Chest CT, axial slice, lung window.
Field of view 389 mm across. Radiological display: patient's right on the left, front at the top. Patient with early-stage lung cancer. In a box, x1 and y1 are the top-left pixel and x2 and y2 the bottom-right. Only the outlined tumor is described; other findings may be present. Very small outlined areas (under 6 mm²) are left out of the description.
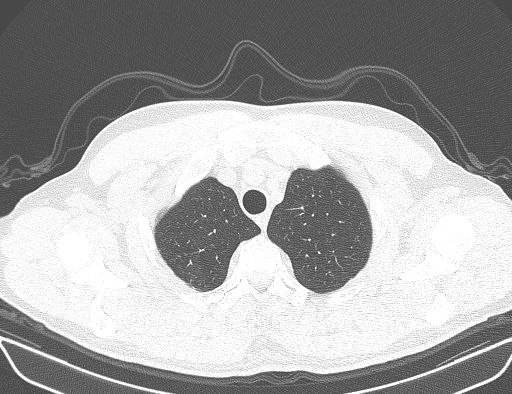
{"findings": "A nodule is seen in the upper right lung, surrounded by aerated lung, toward the back; it measures about 9 x 6 mm here. The tumor is larger on the slices below.", "position": "Its bounding box is x1=192 y1=274 x2=202 y2=282."}